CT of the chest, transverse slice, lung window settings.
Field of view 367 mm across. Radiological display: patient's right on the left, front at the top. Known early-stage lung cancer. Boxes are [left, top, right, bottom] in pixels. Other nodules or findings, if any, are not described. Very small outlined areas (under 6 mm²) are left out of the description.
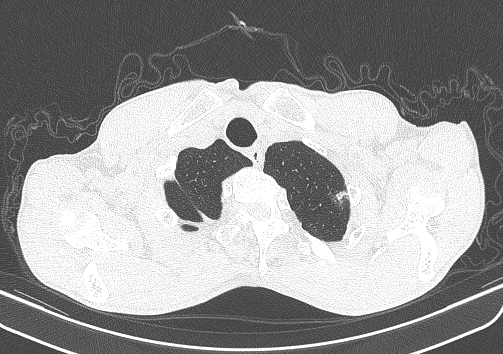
On this image: A nodule is seen within the upper left lung; it measures about 13 by 11 mm here. It lies within [332, 191, 345, 208].
Conclusion: In keeping with the known early-stage lung cancer.